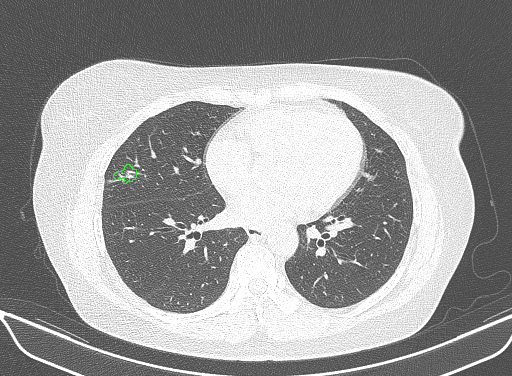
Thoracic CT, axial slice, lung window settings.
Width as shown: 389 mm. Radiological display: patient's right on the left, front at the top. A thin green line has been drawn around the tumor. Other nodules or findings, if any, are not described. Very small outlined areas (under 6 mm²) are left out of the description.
Findings: A nodule is seen within the right lung, with aerated lung around it; it measures about 17 x 13 mm here.
IMPRESSION: Concerning for primary lung cancer.